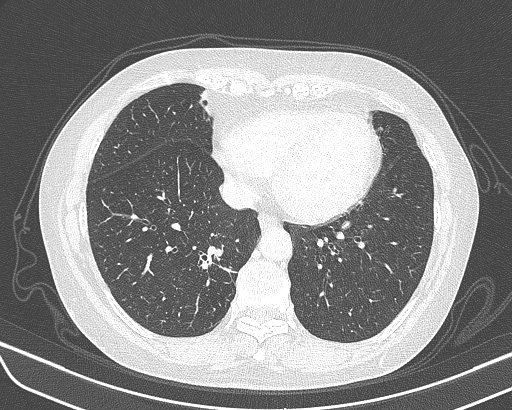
CT of the chest, series of 7 axial images, cranial to caudal, lung window (level -650, width 1500 HU).
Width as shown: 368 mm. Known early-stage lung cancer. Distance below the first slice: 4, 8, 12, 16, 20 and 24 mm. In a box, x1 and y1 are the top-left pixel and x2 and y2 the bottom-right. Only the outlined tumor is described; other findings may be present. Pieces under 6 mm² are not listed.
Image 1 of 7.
A lesion is seen within the lower right lung; it measures about 7 by 6 mm here. This slice lies near the upper end of the tumor. Its bounding box is x1=214 y1=249 x2=222 y2=256.
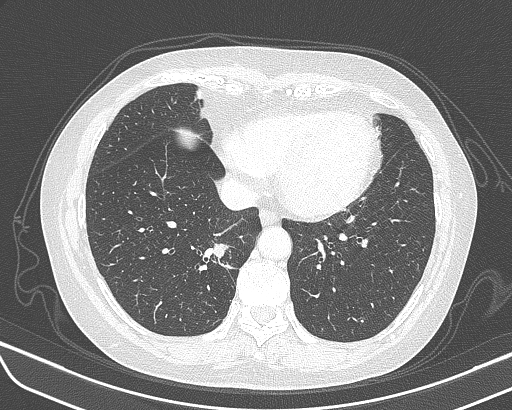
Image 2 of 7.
The lesion measures about 14 x 13 mm here. This slice lies near the upper end of the tumor. Position: x1=213 y1=241 x2=229 y2=257.
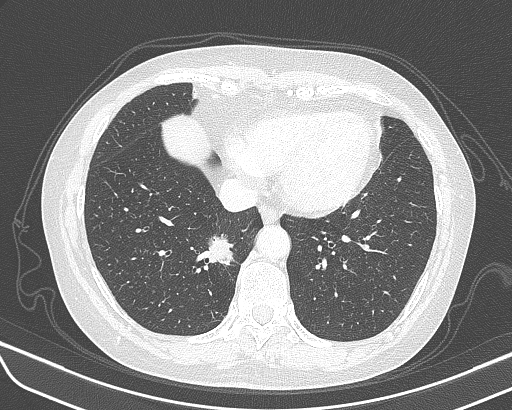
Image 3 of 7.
At this level it is about 2.3 x 2.0 cm.
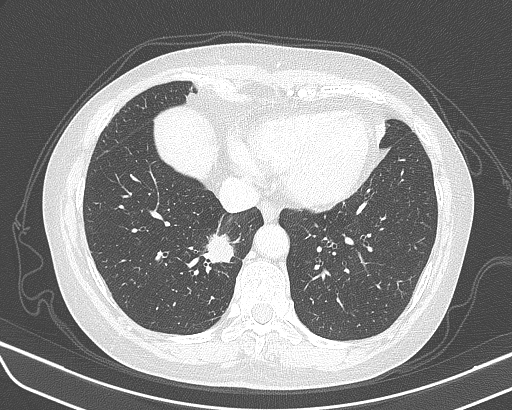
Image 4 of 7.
A solid lesion is seen within the lower right lung; it measures about 25 x 22 mm here.
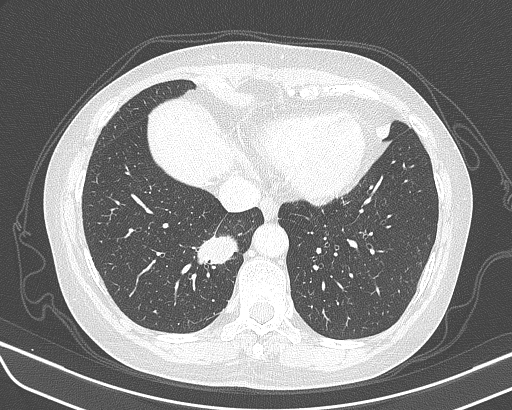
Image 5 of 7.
It measures about 3.3 x 2.3 cm on this slice.
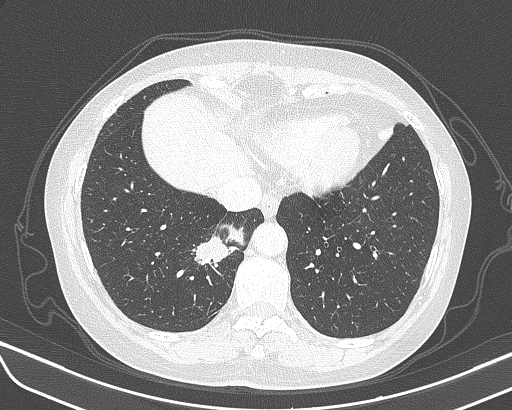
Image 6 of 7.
It measures about 27 by 23 mm on this slice.
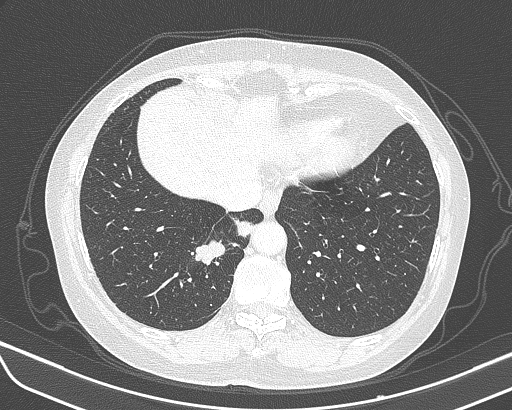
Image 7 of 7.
At this level it is about 24 x 19 mm.
Summary: Solid mass measuring 33 by 23 mm on its widest slice and 30 mm from top to bottom, volume about 8 mL. This is the known early-stage lung cancer.